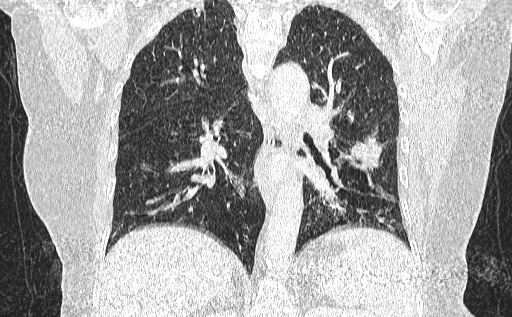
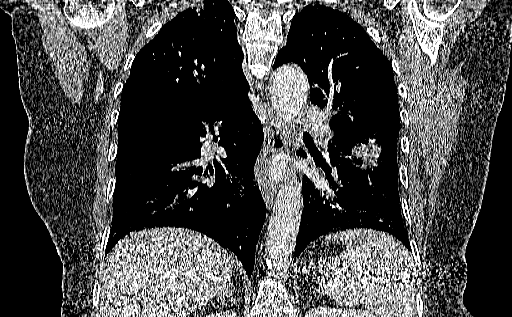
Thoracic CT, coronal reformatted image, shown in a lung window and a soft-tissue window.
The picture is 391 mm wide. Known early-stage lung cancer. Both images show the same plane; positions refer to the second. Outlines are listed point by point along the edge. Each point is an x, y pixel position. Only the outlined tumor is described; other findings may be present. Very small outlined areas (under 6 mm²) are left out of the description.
- Findings: Solid nodule within the left lung, with aerated lung around it, about 30 x 25 mm in this plane.
- Appearance: It has a median density of about 25 HU.
- Position: Its edge follows 373,137 376,137 381,143 381,152 379,153 378,156 379,160 381,161 381,167 375,167 371,169 369,167 363,167 361,163 353,159 351,155 351,144 361,144 362,141 371,140.
- Impression: This is the known early-stage lung cancer.